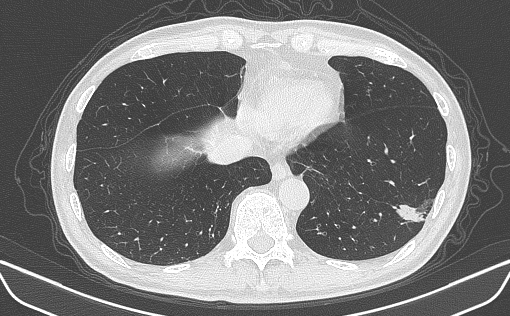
CT of the chest, axial slice, lung window settings.
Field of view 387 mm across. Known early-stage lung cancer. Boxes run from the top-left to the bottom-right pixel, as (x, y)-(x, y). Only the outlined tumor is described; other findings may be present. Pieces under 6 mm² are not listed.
A nodule is seen within the lower left lung, with aerated lung around it, posteriorly; it measures about 22 by 12 mm here. Its bounding box is (396, 203)-(423, 222). In keeping with the known early-stage lung cancer.